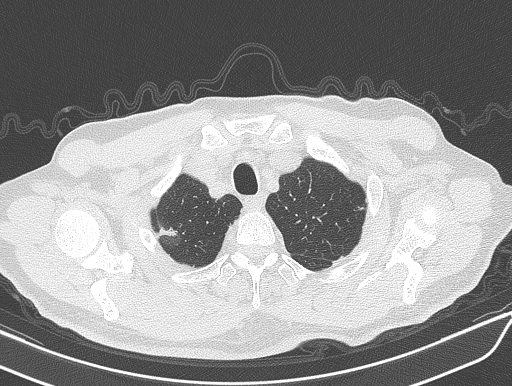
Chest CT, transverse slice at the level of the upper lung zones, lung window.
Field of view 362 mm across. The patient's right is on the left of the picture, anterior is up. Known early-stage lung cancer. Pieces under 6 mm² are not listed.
Findings: This slice shows a nodule in the upper right lung, about 23 by 14 mm.
Impression: In keeping with the known early-stage lung cancer.